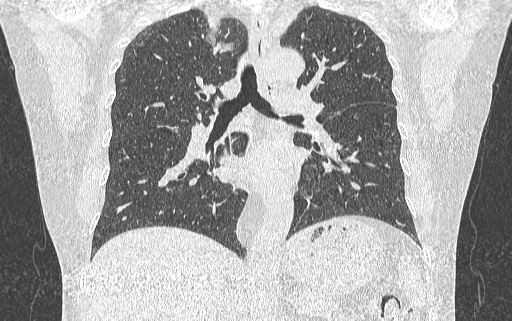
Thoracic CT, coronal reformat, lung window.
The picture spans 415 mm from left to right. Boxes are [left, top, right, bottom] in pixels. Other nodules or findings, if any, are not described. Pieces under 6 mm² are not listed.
This plane shows a nodule in the upper right lung, about 27 x 20 mm. It lies within [204, 33, 234, 56]. Primary lung cancer should be considered.